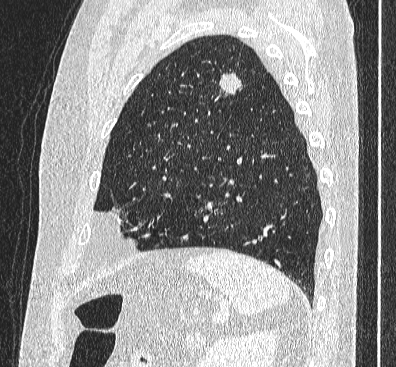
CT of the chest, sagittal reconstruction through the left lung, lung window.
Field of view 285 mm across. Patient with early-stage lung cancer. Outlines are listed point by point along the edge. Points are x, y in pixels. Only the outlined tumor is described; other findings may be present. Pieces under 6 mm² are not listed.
On this image: A solid nodule is seen within the upper left lung, with aerated lung around it; it measures about 19 by 16 mm here. Outline: (232, 71) (236, 72) (237, 77) (240, 81) (240, 85) (234, 95) (228, 95) (220, 87) (219, 81) (226, 72).
Conclusion: This is the known early-stage lung cancer.